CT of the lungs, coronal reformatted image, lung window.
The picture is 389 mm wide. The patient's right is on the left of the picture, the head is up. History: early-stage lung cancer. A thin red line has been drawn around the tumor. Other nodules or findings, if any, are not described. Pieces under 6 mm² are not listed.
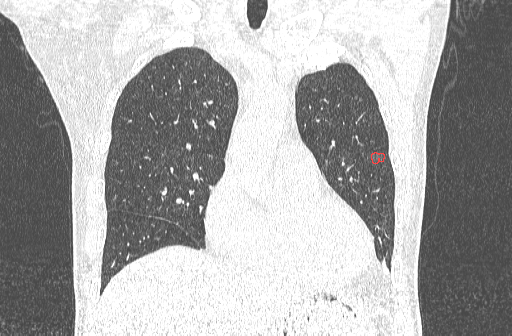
- Findings: This plane shows a nodule in the mid left lung, surrounded by aerated lung, about 10 by 8 mm. Only the margin of the tumor lies in this plane.